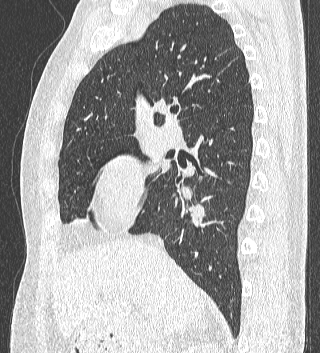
Thoracic CT, sagittal reconstruction through the right lung, lung window (level -600, width 1500 HU).
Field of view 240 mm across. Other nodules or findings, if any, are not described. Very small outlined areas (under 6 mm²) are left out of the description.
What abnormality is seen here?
This plane shows a solid nodule in the lower right lung, about 17 x 15 mm. Concerning for primary lung cancer.